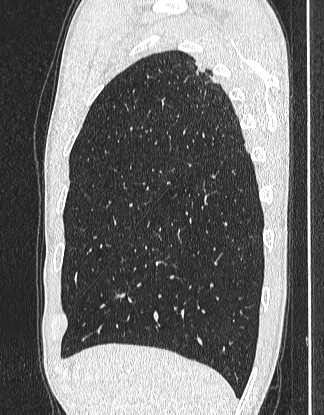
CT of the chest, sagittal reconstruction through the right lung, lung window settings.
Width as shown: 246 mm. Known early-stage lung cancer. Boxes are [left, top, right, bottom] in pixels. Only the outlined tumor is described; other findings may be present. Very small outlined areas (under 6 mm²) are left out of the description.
On this image: Nodule in the lower right lung, surrounded by aerated lung, about 11 x 8 mm in this plane. Its bounding box is [115, 292, 127, 300].
Impression: In keeping with the known early-stage lung cancer.